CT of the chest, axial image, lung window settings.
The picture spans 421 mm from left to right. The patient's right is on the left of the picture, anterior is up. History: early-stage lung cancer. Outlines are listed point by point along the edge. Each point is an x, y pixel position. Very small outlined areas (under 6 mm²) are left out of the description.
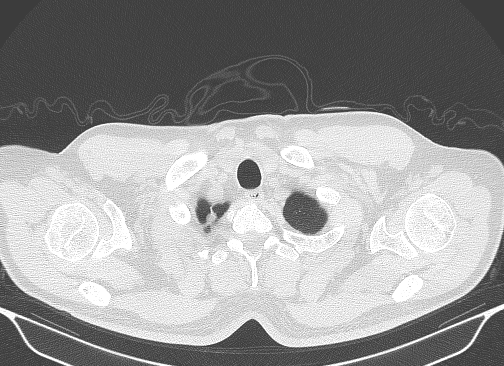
This slice shows a nodule within the upper right lung, with aerated lung around it, about 6 by 4 mm. This slice lies near the upper end of the tumor. Its outline runs through 211,215 212,215 212,219 209,221 208,219 210,218.